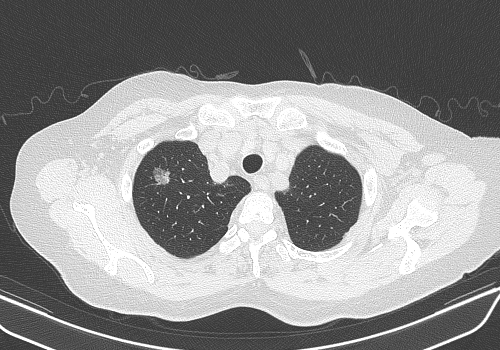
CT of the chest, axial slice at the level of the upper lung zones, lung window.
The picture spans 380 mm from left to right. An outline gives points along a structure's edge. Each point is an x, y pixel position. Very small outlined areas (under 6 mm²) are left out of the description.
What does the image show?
Nodule in the upper right lung, surrounded by aerated lung, toward the front, about 17 x 13 mm in this plane. Suspicious for primary lung cancer.
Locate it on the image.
Its outline runs through 157,166 160,167 161,169 168,171 169,173 168,176 169,181 165,185 157,184 156,179 153,176 154,169.